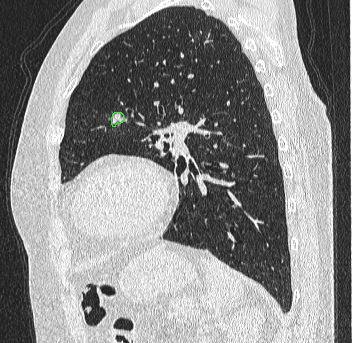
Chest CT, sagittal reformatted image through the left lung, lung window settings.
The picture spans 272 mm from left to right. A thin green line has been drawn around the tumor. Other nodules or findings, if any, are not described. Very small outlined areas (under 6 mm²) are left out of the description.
On this image: This plane shows a nodule in the mid left lung, surrounded by aerated lung, toward the front, about 12 by 9 mm. This plane passes near the tumor's edge.